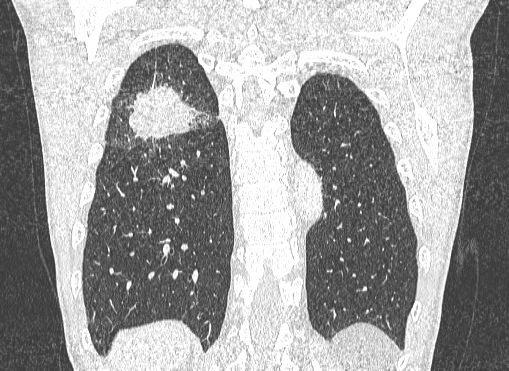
CT of the chest, coronal reformatted image, lung window (level -600, width 1600 HU).
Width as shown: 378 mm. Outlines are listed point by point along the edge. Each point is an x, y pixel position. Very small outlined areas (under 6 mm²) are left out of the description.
On this image: Solid mass in the right lung, surrounded by aerated lung, about 52 by 44 mm in this plane. Its edge follows 157,82 172,85 181,99 188,101 189,108 196,112 195,118 190,121 188,136 175,136 172,131 168,131 165,139 155,140 151,136 139,138 135,134 135,128 130,126 128,119 131,114 131,102.
Conclusion: Concerning for primary lung cancer.